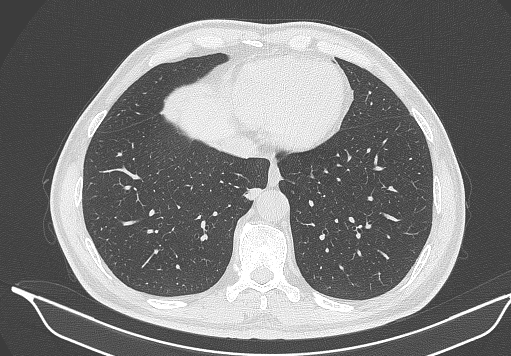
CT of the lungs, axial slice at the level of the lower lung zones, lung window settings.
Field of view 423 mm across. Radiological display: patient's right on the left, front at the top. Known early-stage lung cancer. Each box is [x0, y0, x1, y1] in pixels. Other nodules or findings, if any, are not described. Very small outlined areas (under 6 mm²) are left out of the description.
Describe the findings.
A solid nodule is seen in the chest; it measures about 1.4 x 1.2 cm here. In keeping with the known early-stage lung cancer.
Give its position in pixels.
It lies within [246, 186, 260, 200].